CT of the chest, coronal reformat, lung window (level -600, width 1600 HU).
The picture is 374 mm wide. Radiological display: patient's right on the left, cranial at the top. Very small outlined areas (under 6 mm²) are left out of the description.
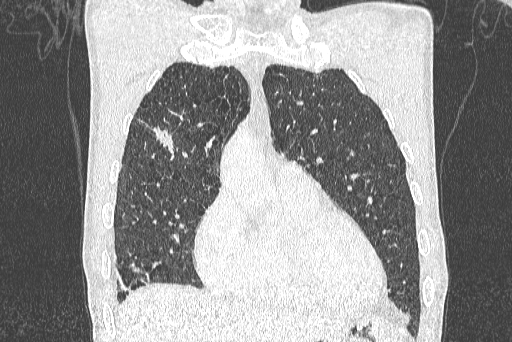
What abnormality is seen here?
A solid nodule is seen within the mid right lung, with aerated lung around it; it measures about 2.0 x 1.1 cm here. Concerning for primary lung cancer.